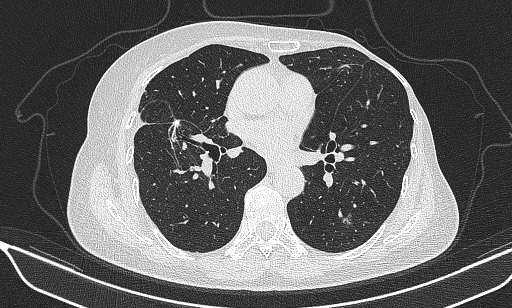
CT of the chest, transverse slice, lung window.
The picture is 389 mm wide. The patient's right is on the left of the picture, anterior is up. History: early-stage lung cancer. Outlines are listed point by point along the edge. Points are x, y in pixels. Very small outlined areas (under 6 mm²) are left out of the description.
There is a nodule within the upper left lung, with aerated lung around it, posteriorly, measuring about 10 x 9 mm on this slice. Its edge follows (349, 214) (352, 215) (353, 217) (352, 225) (346, 224) (343, 222) (343, 217). This is the known early-stage lung cancer.